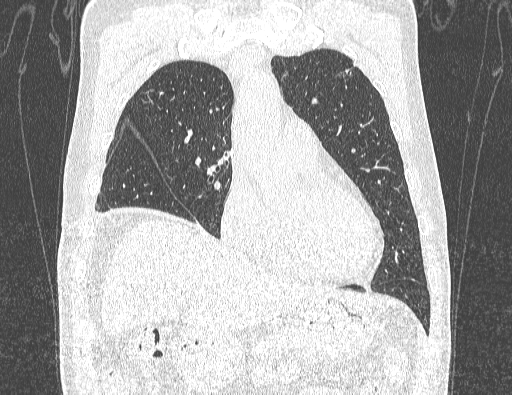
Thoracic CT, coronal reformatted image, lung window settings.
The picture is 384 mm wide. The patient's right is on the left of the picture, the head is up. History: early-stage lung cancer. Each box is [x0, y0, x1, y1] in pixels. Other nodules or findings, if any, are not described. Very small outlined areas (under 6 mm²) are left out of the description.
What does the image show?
This plane shows a nodule in the upper left lung, surrounded by aerated lung, about 1.7 x 1.1 cm. This is the known early-stage lung cancer.
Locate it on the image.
Position: [333, 68, 353, 80].